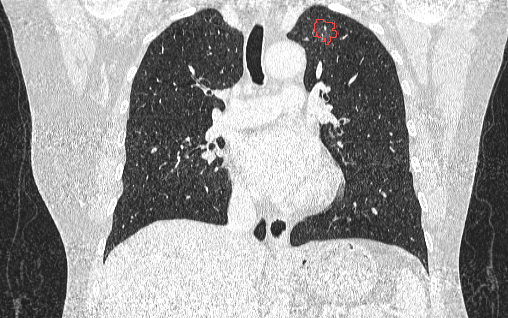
Thoracic CT, coronal reformat, lung window.
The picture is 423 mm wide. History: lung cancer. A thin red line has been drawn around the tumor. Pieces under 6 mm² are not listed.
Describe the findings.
There is a lesion within the upper left lung, with aerated lung around it, measuring about 22 by 19 mm on this plane. Only the margin of the tumor lies in this plane.